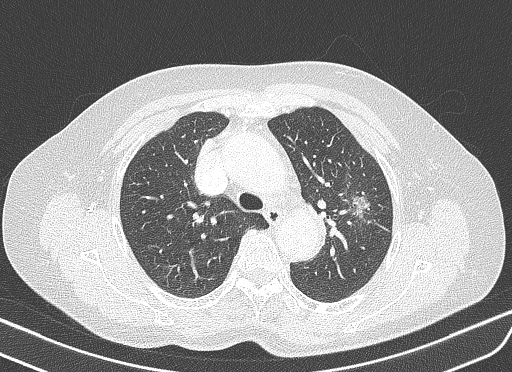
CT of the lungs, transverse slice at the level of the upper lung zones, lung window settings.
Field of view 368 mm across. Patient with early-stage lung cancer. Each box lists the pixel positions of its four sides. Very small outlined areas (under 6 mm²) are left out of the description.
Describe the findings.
There is a solid nodule in the upper left lung, surrounded by aerated lung, measuring about 20 x 17 mm on this slice. In keeping with the known early-stage lung cancer.
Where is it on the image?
It lies within left=346, top=198, right=371, bottom=219.